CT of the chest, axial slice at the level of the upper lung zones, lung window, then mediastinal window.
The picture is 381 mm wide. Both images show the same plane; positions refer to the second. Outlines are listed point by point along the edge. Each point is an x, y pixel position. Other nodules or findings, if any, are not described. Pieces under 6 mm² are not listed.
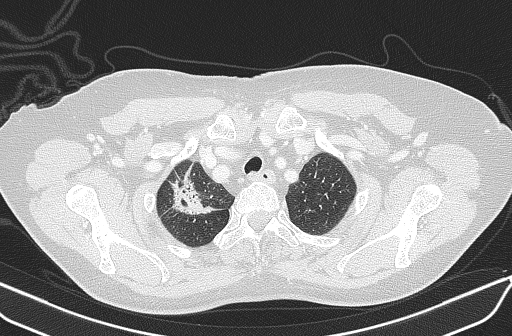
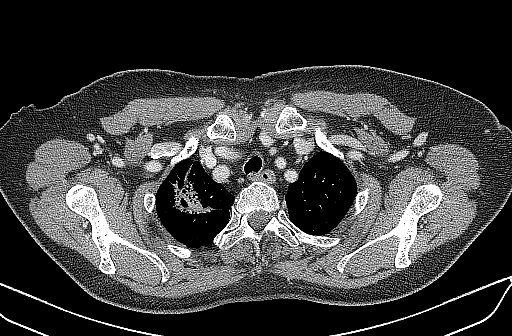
This slice shows a solid mass in the upper right lung, surrounded by aerated lung, about 34 x 27 mm. Outline: (188, 177) (190, 177) (195, 182) (195, 188) (202, 200) (202, 204) (207, 208) (201, 214) (194, 213) (190, 215) (178, 209) (176, 210) (173, 207) (172, 201) (170, 198) (169, 189) (170, 184) (173, 181) (175, 182) (178, 180) (183, 180). Concerning for primary lung cancer.